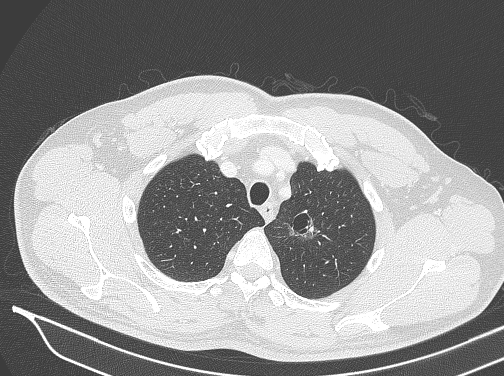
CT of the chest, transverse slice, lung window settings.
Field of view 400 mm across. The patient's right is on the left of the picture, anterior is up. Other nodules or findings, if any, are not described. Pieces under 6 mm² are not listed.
Lesion in the upper left lung, about 27 x 26 mm in this plane. Primary lung cancer should be considered.